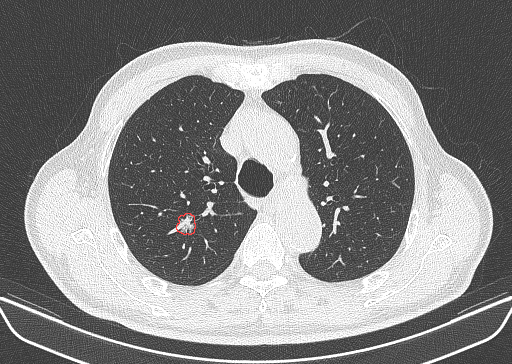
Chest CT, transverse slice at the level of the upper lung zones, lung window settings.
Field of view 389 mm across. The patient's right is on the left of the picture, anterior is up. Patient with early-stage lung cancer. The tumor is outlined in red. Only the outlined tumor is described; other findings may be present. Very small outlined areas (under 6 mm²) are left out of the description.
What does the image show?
This slice shows a nodule within the upper right lung, with aerated lung around it, toward the back, about 16 by 15 mm. In keeping with the known early-stage lung cancer.